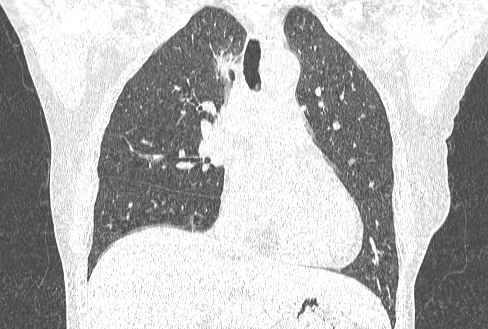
CT of the lungs, coronal reconstruction, lung window (level -700, width 1500 HU).
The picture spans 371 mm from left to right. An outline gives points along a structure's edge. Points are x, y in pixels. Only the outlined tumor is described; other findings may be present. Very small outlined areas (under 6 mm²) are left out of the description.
Findings: A nodule is seen in the upper right lung; it measures about 24 x 18 mm here. Outline: 226,49 229,49 231,54 233,55 233,69 229,71 228,78 220,78 220,76 216,73 213,57 215,51 224,51.
Summary: Concerning for primary lung cancer.